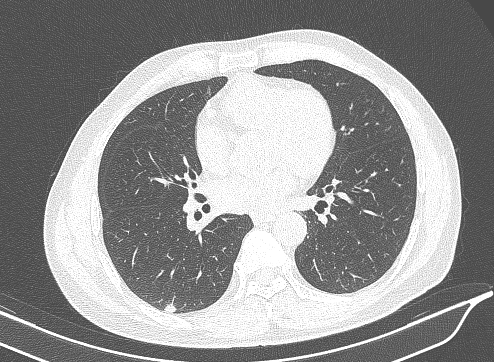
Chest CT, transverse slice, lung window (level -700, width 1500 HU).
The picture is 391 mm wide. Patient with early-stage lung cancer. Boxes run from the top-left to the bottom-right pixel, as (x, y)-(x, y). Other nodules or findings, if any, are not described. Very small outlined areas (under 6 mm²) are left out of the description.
{"findings": "This slice shows a solid nodule in the right lung, posteriorly, about 11 by 8 mm.", "position": "(163, 304)-(176, 312).", "impression": "This is the known early-stage lung cancer."}